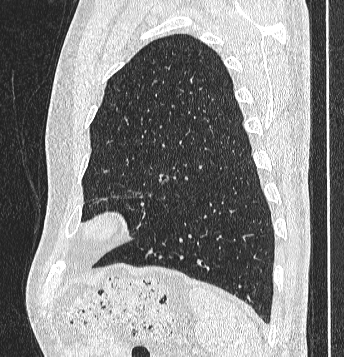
CT of the lungs, sagittal reformatted image through the left lung, lung window.
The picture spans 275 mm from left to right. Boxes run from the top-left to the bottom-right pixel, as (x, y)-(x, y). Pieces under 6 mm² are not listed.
There is a nodule in the mid left lung, surrounded by aerated lung, measuring about 10 by 10 mm on this plane. Location on the image: (159, 174)-(169, 183). Primary lung cancer should be considered.